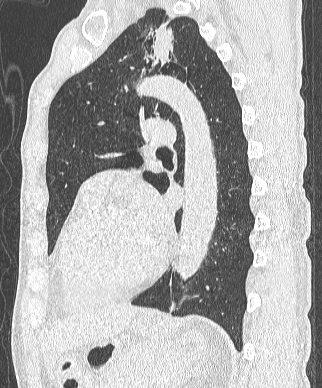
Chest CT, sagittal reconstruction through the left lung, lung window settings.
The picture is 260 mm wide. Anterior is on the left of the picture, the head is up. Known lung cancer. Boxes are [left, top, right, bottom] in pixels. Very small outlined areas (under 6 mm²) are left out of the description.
There is a mass in the upper left lung, surrounded by aerated lung, measuring about 49 x 35 mm on this plane. Its bounding box is [142, 22, 174, 77]. In keeping with the known lung cancer.